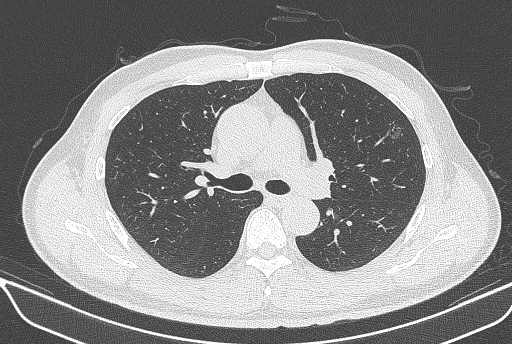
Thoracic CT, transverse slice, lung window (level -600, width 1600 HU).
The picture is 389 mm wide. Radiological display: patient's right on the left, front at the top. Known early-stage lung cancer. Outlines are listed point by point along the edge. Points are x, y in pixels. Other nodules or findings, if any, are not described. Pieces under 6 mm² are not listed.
{"findings": "A nodule is seen in the mid left lung, surrounded by aerated lung, anteriorly; it measures about 1.5 x 1.3 cm here.", "position": "Its edge follows 392,122 395,126 397,125 401,129 403,128 402,130 403,132 401,133 402,135 395,140 388,137 387,133 391,126 393,125 391,124.", "impression": "This is the known early-stage lung cancer."}